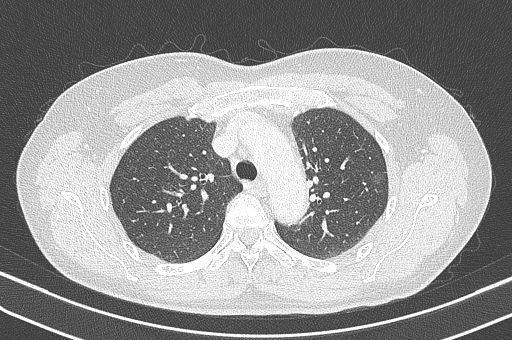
CT of the lungs, 4 axial slices from top to bottom, lung window.
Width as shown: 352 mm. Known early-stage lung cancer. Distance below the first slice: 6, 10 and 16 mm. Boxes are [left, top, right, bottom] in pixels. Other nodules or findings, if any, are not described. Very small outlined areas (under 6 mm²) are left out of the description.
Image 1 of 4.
This slice shows a nodule within the left lung, about 11 x 8 mm. This slice lies near the upper end of the tumor. Position: [374, 171, 386, 183].
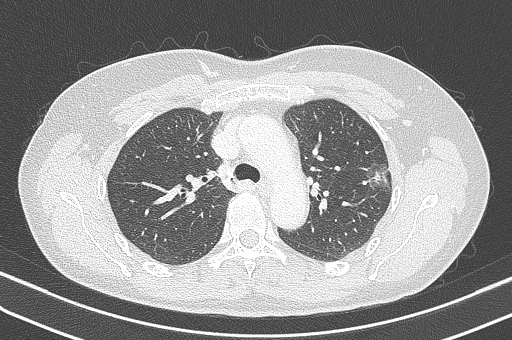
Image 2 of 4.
The nodule measures about 2.2 x 1.9 cm here.
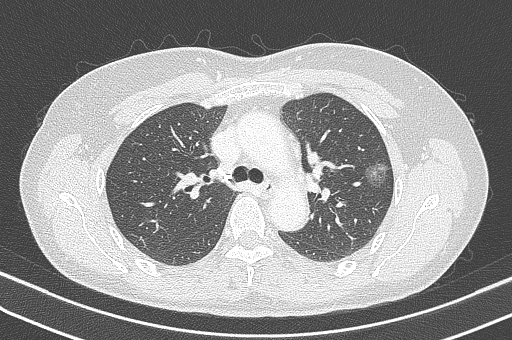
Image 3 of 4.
Nodule in the mid left lung, surrounded by aerated lung, about 20 x 18 mm in this plane.
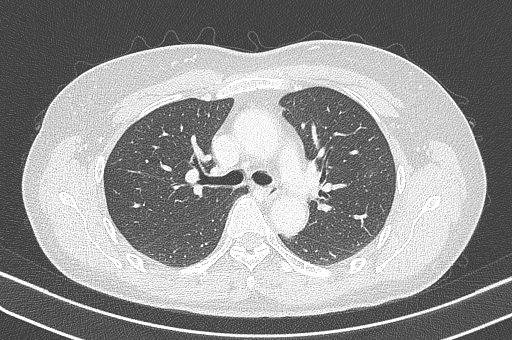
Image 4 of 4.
It measures about 8 by 7 mm on this slice. This slice lies near the lower end of the tumor. Location on the image: [367, 169, 376, 177].
Conclusion: Nodule measuring 2.2 x 1.9 cm on its widest slice and 20 mm from top to bottom, volume about 2.7 mL. This is the known early-stage lung cancer.